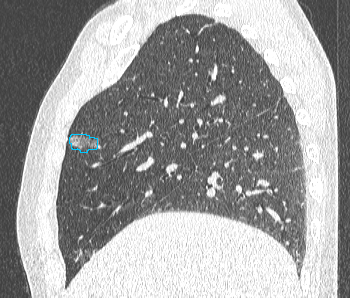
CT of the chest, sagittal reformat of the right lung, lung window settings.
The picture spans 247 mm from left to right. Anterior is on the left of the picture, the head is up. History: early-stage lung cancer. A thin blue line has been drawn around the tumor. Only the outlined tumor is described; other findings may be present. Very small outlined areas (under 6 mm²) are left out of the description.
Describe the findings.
Nodule within the mid right lung, with aerated lung around it, toward the front, about 2.0 x 1.2 cm in this plane. This is the known early-stage lung cancer.